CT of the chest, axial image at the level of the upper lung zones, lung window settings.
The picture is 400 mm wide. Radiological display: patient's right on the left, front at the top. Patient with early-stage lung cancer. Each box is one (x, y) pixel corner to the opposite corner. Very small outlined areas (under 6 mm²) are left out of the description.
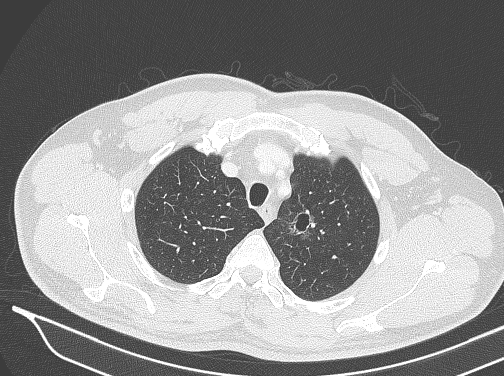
Description: This slice shows a lesion in the upper left lung, about 27 x 23 mm. It lies within (287, 209) to (314, 241).
Conclusion: In keeping with the known early-stage lung cancer.